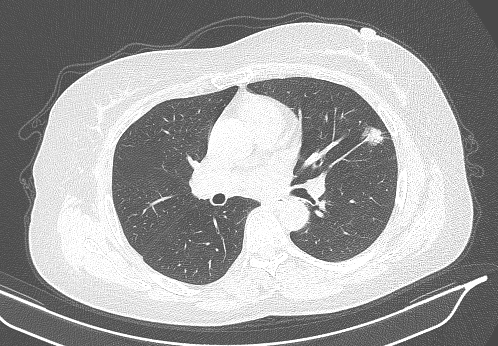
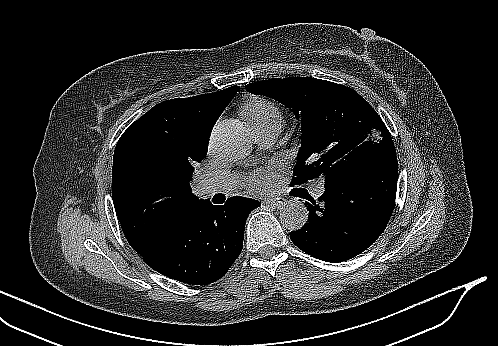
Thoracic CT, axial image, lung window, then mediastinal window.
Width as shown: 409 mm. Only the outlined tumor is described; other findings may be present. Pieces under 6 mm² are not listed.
FINDINGS: Solid nodule in the mid left lung, surrounded by aerated lung, anteriorly, about 20 by 17 mm in this plane.
Impression: Primary lung cancer should be considered.